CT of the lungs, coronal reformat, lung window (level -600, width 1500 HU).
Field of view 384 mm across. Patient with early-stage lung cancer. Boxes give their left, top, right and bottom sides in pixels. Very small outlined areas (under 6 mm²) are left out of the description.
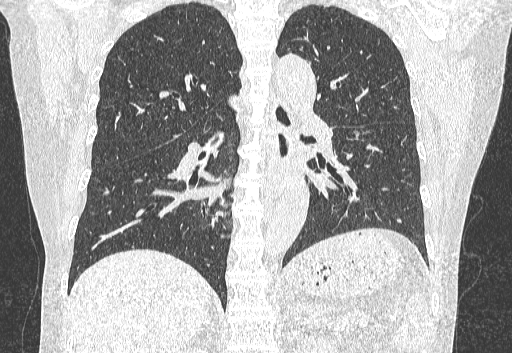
On this image: The outlined tumor is cut in two separate parts on this plane. The tumor lies within the lower right lung. Part 1 measures about 14 by 8 mm. Part 2 measures about 4 by 4 mm. This plane passes near the tumor's edge. Part 1. Position: left=212, top=209, right=224, bottom=223. Part 2. Position: left=216, top=203, right=219, bottom=206.